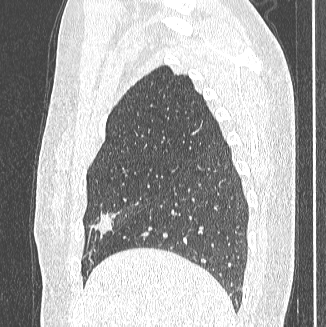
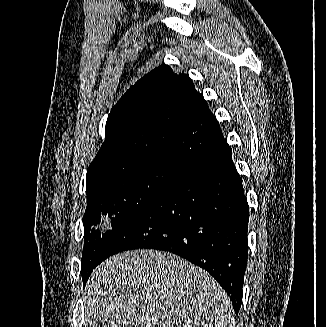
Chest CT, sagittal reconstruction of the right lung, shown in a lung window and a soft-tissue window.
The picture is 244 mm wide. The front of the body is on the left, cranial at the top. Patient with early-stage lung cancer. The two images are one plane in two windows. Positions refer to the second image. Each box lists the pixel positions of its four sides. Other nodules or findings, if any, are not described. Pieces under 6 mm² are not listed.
On this image: This plane shows a solid nodule within the lower right lung, with aerated lung around it, anteriorly, about 2.2 x 1.6 cm. Its bounding box is left=89, top=213, right=115, bottom=236.
Conclusion: This is the known early-stage lung cancer.